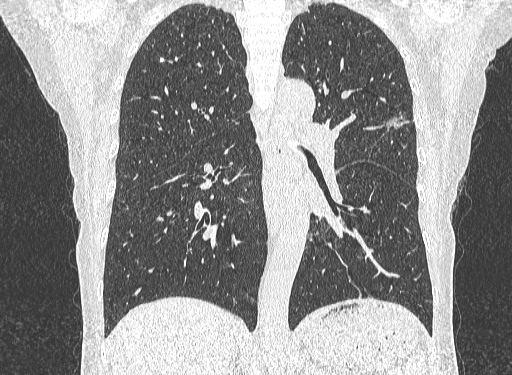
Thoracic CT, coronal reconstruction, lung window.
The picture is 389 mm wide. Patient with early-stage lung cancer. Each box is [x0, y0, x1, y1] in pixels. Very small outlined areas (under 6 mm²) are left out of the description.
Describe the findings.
This plane shows a nodule in the left lung, surrounded by aerated lung, about 14 by 11 mm. In keeping with the known early-stage lung cancer.
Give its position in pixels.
Location on the image: [384, 117, 400, 127].